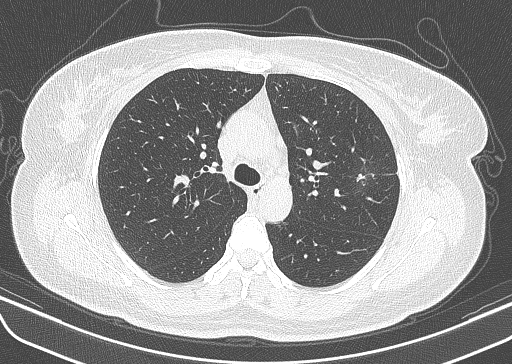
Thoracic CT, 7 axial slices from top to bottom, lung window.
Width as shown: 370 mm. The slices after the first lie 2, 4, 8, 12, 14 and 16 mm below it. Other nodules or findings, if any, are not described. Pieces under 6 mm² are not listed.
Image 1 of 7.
There is a nodule in the left lung, surrounded by aerated lung, measuring about 15 x 10 mm on this slice. The tumor is larger on the slices below.
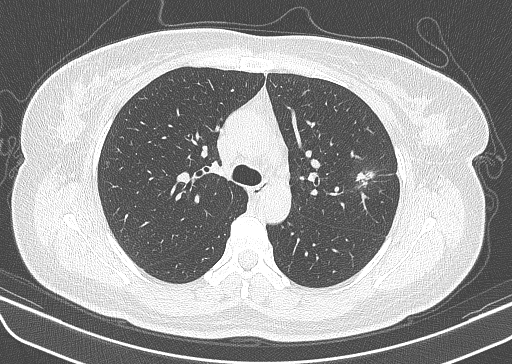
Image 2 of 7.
At this level it is about 19 by 14 mm.
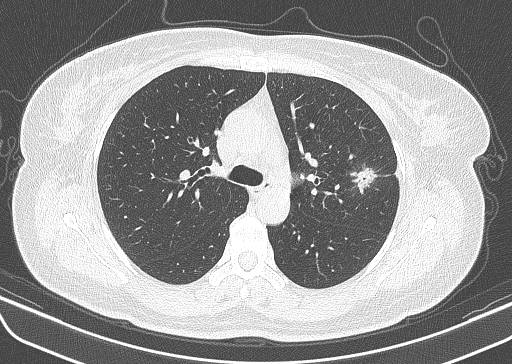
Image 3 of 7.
At this level it is about 23 x 20 mm.
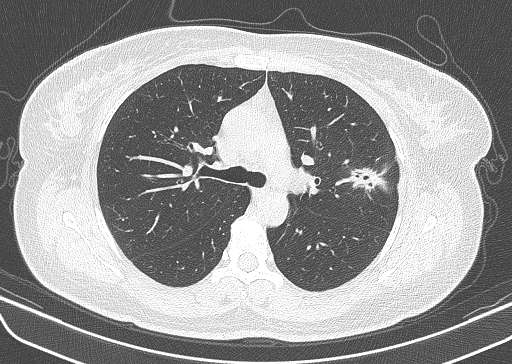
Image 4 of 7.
It measures about 2.6 x 1.8 cm on this slice.
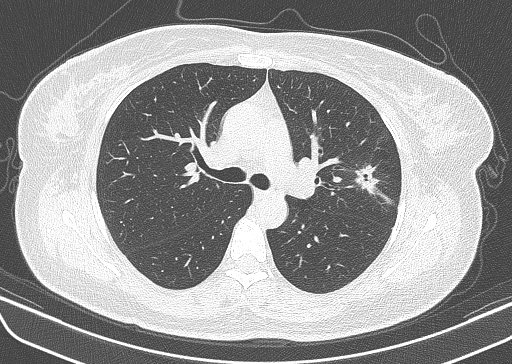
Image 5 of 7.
At this level it is about 2.4 x 2.2 cm.
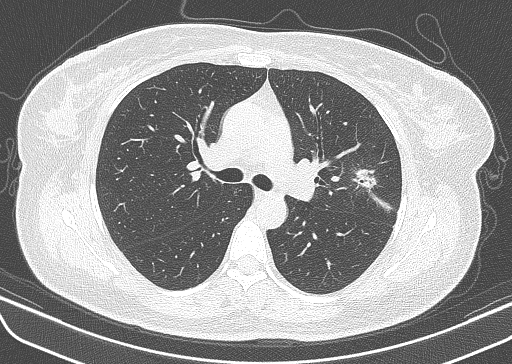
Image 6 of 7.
The nodule measures about 2.3 x 1.8 cm here.
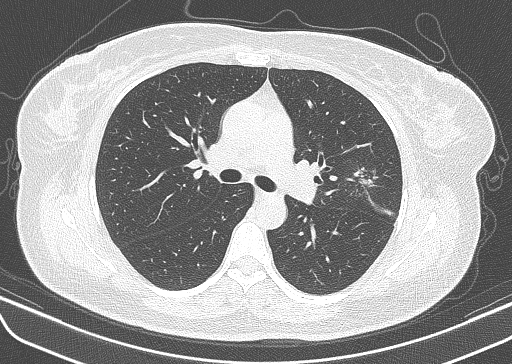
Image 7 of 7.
At this level it is about 18 x 14 mm.
Impression: Nodule measuring 2.4 x 2.2 cm on its widest slice and 19 mm from top to bottom, volume about 4.3 mL. Primary lung cancer should be considered.